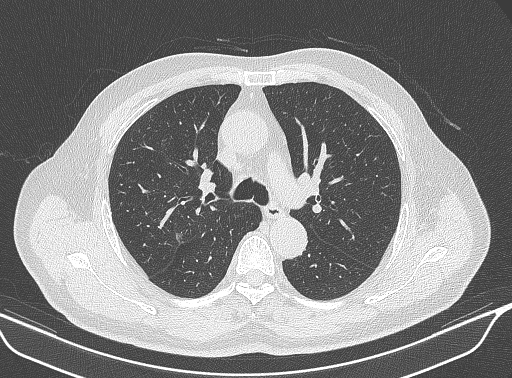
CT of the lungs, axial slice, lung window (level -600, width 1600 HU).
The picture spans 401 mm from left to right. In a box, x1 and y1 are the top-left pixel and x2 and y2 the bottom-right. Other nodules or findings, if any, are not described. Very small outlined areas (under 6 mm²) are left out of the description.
{"findings": "There is a nodule within the right lung, with aerated lung around it, posteriorly, measuring about 10 x 10 mm on this slice. The tumor is larger on the slices above.", "position": "It lies within x1=173 y1=233 x2=183 y2=244."}